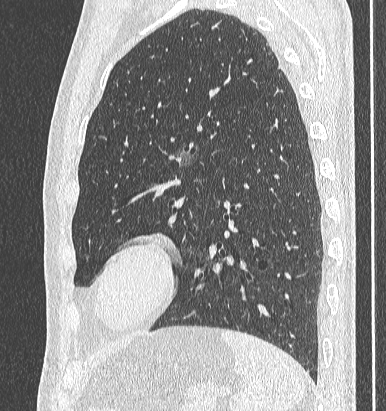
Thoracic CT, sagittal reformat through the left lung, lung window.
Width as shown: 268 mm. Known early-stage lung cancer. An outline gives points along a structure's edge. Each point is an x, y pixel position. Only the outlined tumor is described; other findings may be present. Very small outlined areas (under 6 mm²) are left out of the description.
Ground-glass nodule within the mid left lung, with aerated lung around it, about 20 by 18 mm in this plane. Its outline runs through 182,144 185,147 188,147 190,144 196,144 201,149 201,152 198,154 197,161 194,163 194,165 189,166 187,169 184,169 180,165 180,160 175,155 175,151. In keeping with the known early-stage lung cancer.